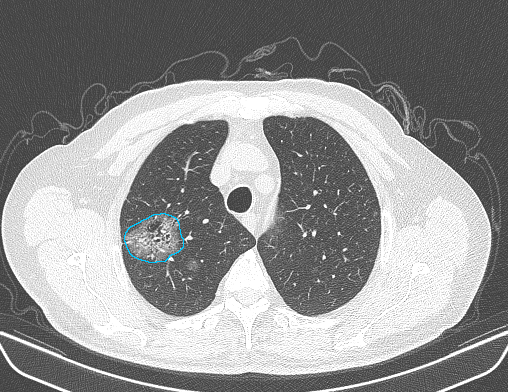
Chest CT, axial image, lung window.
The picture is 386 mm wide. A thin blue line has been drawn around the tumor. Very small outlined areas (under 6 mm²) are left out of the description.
{"findings": "There is a mass within the upper right lung, with aerated lung around it, measuring about 4.5 x 3.8 cm on this slice.", "impression": "Primary lung cancer should be considered."}